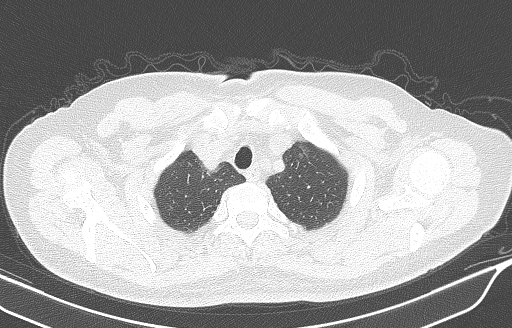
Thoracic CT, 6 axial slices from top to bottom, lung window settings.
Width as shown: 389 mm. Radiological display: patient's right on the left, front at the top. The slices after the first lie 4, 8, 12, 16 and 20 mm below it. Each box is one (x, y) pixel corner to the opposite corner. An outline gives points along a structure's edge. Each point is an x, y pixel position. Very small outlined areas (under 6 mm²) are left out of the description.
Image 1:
There is a nodule within the upper left lung, with aerated lung around it, measuring about 16 x 7 mm on this slice. The tumor is larger on the slices below. Outline: 300,144 303,144 305,148 309,149 309,155 312,157 311,161 308,161 307,158 304,156 304,150 299,148.
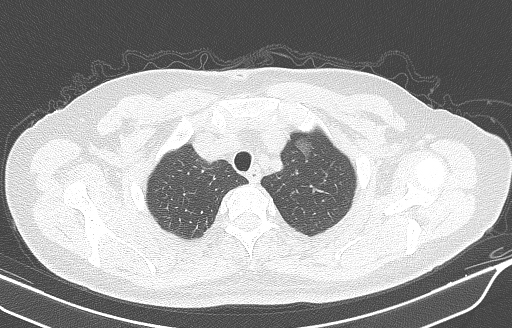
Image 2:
The nodule measures about 18 by 15 mm here. It lies within (294, 136) to (313, 158).
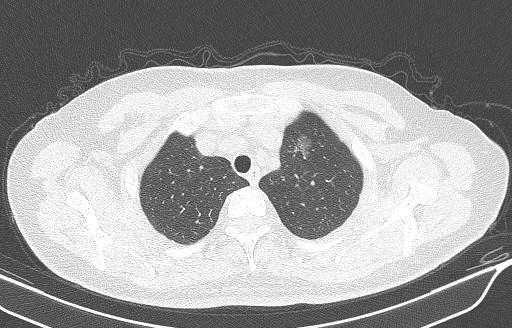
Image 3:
At this level it is about 19 by 18 mm. It lies within (290, 135) to (312, 158).
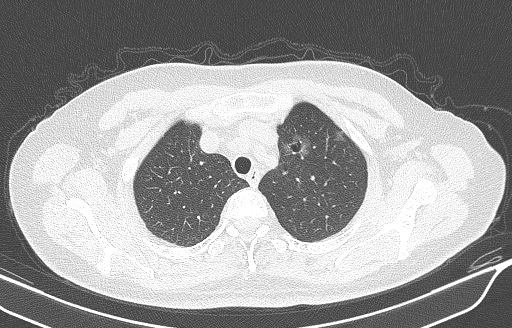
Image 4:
This slice shows a nodule in the upper left lung, about 2.3 x 2.1 cm. Its bounding box is (283, 133) to (311, 159).
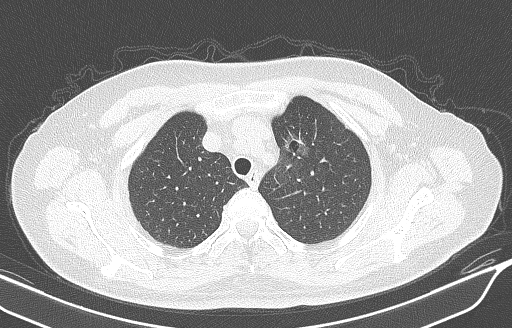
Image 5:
The nodule measures about 22 by 18 mm here. It lies within (285, 132) to (308, 160).
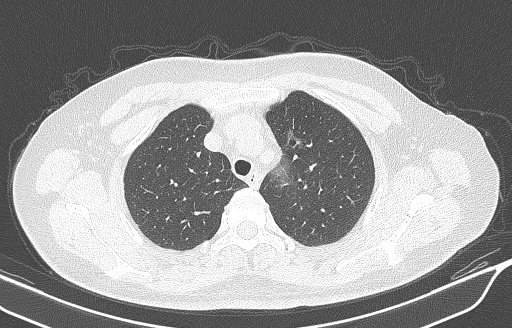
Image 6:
The nodule measures about 2.6 x 1.8 cm here. Outline: 288,128 290,128 296,134 295,136 297,139 302,140 308,146 304,150 304,153 300,155 297,160 294,158 290,152 287,152 285,150 287,147 285,143 288,139 286,136 286,130.
Conclusion: Nodule measuring 2.3 x 2.1 cm on its widest slice and 24 mm from top to bottom, volume about 4.6 mL. Suspicious for primary lung cancer.